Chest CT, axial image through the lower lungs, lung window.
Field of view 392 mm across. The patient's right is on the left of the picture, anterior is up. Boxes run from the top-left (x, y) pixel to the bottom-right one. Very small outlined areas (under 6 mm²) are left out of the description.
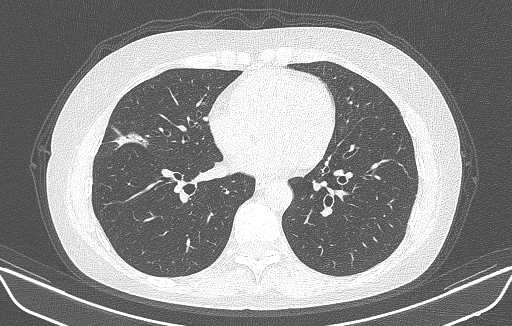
Nodule in the lower right lung, surrounded by aerated lung, about 28 x 13 mm in this plane. Location on the image: (113, 132) to (148, 147). Suspicious for primary lung cancer.